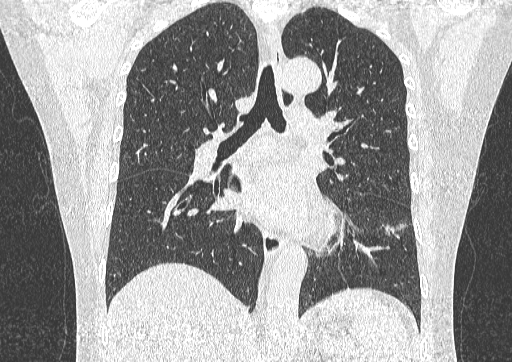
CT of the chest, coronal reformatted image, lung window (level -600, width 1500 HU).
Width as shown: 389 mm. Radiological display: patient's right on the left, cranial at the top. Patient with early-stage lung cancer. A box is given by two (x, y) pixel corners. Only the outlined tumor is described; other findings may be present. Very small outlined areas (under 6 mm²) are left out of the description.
There is a nodule within the lower left lung, with aerated lung around it, measuring about 14 by 11 mm on this plane. It lies within (384, 222)-(400, 236). In keeping with the known early-stage lung cancer.